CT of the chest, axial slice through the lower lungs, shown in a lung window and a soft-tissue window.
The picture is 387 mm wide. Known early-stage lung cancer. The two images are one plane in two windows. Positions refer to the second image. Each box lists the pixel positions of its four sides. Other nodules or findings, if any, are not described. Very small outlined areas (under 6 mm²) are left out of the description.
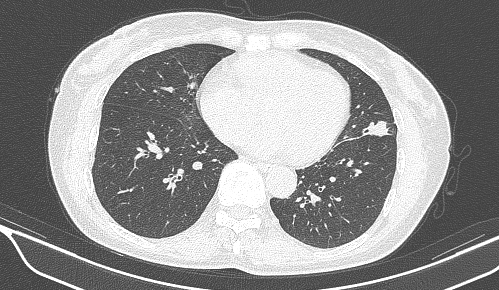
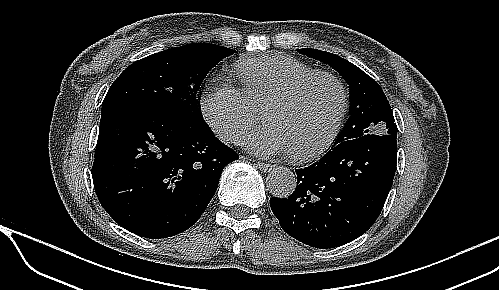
- Findings: A nodule is seen within the lower left lung, with aerated lung around it; it measures about 2.0 x 1.4 cm here.
- Position: Its bounding box is left=363, top=121, right=388, bottom=137.
- Impression: This is the known early-stage lung cancer.